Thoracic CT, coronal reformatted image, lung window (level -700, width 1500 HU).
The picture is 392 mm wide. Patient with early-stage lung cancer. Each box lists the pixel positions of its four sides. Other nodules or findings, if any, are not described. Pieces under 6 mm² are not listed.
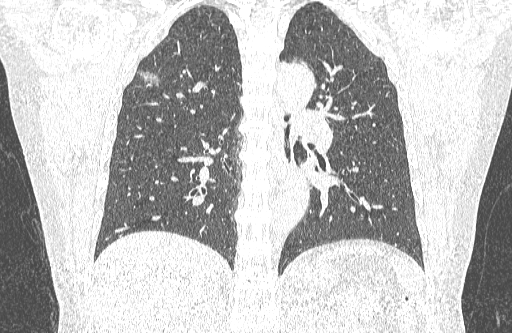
{"findings": "This plane shows a nodule in the upper right lung, surrounded by aerated lung, about 19 by 14 mm.", "position": "left=139, top=73, right=160, bottom=88.", "impression": "This is the known early-stage lung cancer."}